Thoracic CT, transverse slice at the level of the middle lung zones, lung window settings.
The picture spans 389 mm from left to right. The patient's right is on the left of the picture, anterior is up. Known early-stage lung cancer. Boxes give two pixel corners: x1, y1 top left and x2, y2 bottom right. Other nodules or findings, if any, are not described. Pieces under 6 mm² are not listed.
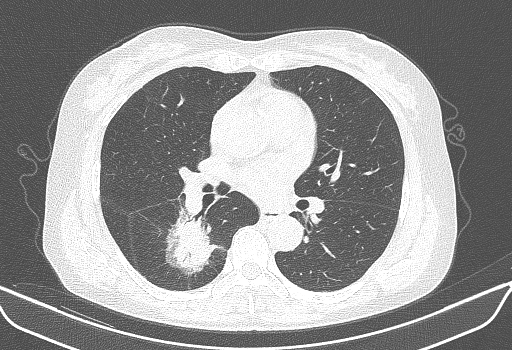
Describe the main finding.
This slice shows a solid mass in the mid right lung, toward the back, about 47 by 38 mm. This is the known early-stage lung cancer.
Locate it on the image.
Location on the image: x1=163 y1=211 x2=213 y2=271.